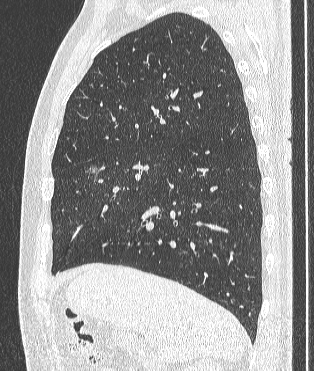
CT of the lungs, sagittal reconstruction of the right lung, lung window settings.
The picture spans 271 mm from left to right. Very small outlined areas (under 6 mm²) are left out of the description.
Ground-glass nodule within the mid right lung, with aerated lung around it, anteriorly, about 1.5 x 1.3 cm in this plane. Primary lung cancer should be considered.